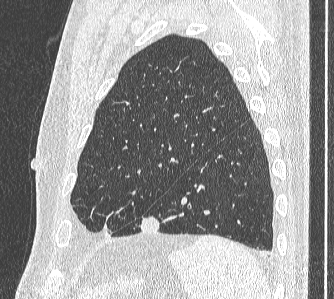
Thoracic CT, sagittal reformat of the left lung, lung window settings.
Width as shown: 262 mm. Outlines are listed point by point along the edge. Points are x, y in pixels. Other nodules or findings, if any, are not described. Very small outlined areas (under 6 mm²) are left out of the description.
This plane shows a solid nodule within the lower left lung, about 20 by 16 mm. Outline: 146,215 148,217 149,215 152,215 154,218 160,219 160,224 157,225 157,228 154,233 140,233 139,232 142,220. Primary lung cancer should be considered.